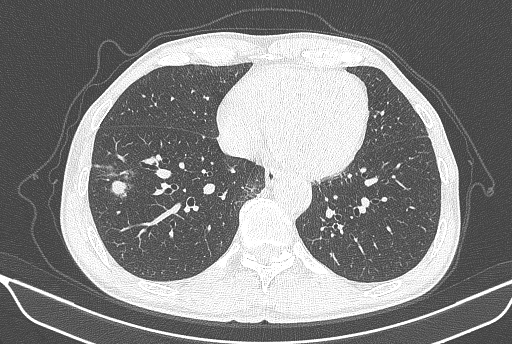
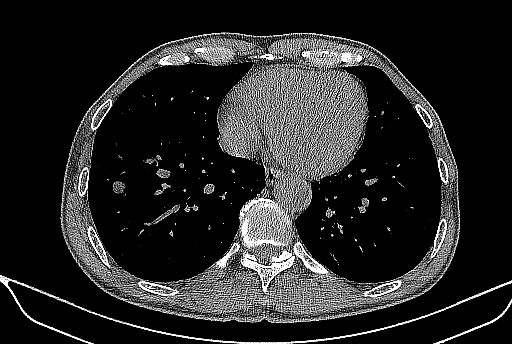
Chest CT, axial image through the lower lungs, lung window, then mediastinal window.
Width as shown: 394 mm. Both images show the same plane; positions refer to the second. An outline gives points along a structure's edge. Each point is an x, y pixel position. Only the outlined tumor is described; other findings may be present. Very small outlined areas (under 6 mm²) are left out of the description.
The outlined tumor is cut in two separate parts on this slice. The tumor lies in the lower right lung, surrounded by aerated lung. Part 1 measures about 20 by 15 mm. Part 2 measures about 4 by 3 mm. Part 1. Its outline runs through 114,179 123,180 125,179 130,184 131,181 134,181 134,183 130,184 131,188 129,190 125,189 123,191 125,192 125,195 118,195 117,193 114,193 110,189 110,186 112,185 112,181. Part 2. Outline: 132,174 134,174 134,177 132,177. Primary lung cancer should be considered.